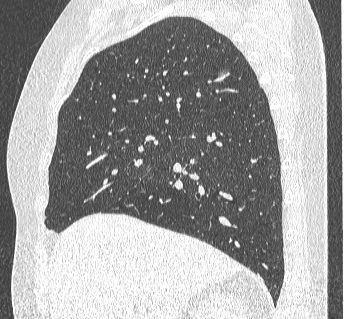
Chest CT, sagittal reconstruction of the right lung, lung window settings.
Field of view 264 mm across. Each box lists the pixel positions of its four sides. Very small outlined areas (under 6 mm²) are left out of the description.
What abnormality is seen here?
A nodule is seen in the upper right lung, surrounded by aerated lung, posteriorly; it measures about 14 x 10 mm here. Concerning for primary lung cancer.
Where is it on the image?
Its bounding box is left=216, top=68, right=231, bottom=82.